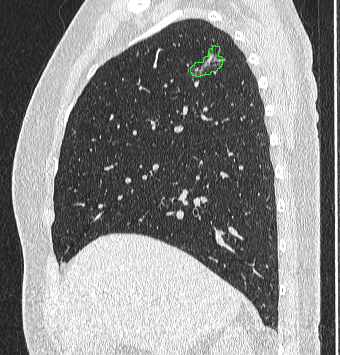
CT of the lungs, sagittal reconstruction of the right lung, lung window (level -500, width 1400 HU).
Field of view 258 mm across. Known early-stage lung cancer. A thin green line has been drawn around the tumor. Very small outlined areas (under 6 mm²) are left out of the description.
FINDINGS: A nodule is seen in the upper right lung, surrounded by aerated lung, posteriorly; it measures about 2.9 x 1.5 cm here.
Impression: In keeping with the known early-stage lung cancer.